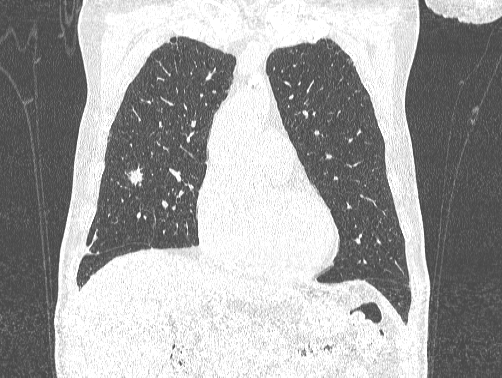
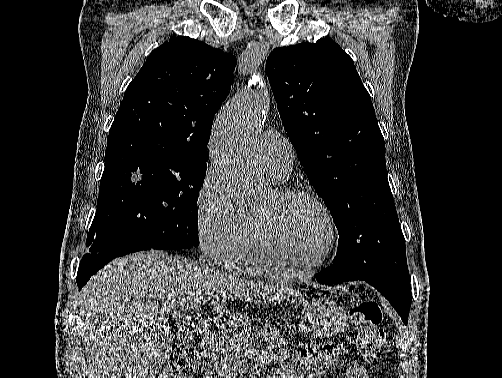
Chest CT, coronal reformatted image, shown in a lung window and a soft-tissue window.
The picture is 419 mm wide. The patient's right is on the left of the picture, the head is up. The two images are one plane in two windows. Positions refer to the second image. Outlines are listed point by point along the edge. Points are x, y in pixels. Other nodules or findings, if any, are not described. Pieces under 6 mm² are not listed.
Solid nodule in the mid right lung, surrounded by aerated lung, about 1.6 x 1.4 cm in this plane. Its edge follows 131,169 135,170 137,169 141,171 143,178 141,180 140,184 139,182 137,182 135,184 134,182 130,181 128,179 128,171. Primary lung cancer should be considered.